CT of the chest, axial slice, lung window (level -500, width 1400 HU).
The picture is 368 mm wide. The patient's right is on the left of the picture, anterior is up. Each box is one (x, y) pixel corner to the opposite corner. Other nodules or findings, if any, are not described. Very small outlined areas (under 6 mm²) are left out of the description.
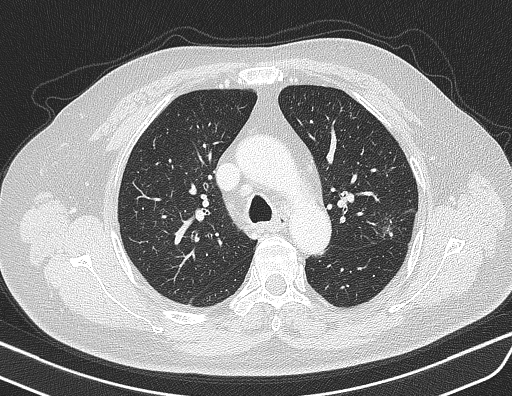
Findings: This slice shows a nodule in the left lung, surrounded by aerated lung, about 10 x 9 mm. The tumor is larger on the slices above. Location on the image: (381, 226) to (392, 236).